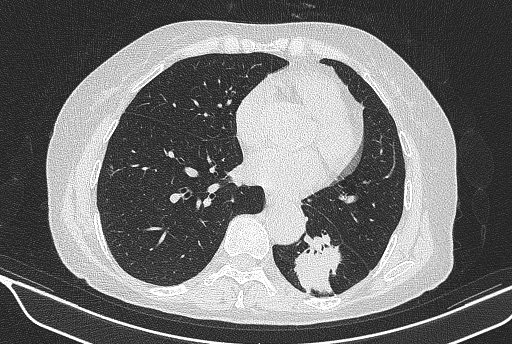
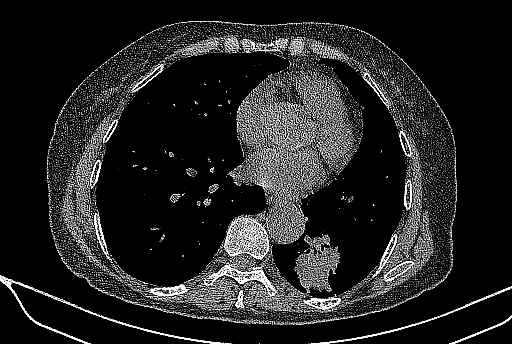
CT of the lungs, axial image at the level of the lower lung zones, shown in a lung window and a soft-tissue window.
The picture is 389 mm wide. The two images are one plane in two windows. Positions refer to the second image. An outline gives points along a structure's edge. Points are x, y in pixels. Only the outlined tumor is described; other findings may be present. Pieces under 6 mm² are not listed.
A solid mass is seen within the lower left lung, toward the back; it measures about 49 by 38 mm here. It has a median density of about 25 HU. Its edge follows 322,233 330,235 330,245 337,246 340,255 340,262 337,268 328,273 328,285 331,292 327,296 322,295 319,291 309,292 303,289 297,282 293,264 297,253 307,250 311,235 315,234 318,239. Primary lung cancer should be considered.